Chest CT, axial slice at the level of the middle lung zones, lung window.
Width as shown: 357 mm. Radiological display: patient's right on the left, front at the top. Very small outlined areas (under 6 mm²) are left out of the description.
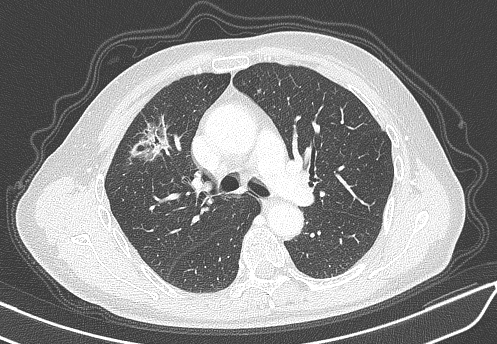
Findings: A mass is seen within the mid right lung, with aerated lung around it; it measures about 35 x 30 mm here.
IMPRESSION: Suspicious for primary lung cancer.